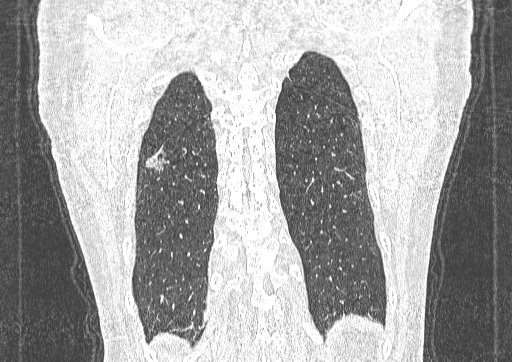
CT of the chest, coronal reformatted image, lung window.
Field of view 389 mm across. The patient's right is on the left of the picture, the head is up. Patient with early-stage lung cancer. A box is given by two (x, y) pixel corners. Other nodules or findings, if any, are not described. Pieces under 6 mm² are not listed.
FINDINGS: A nodule is seen in the mid right lung, surrounded by aerated lung; it measures about 19 x 17 mm here. It lies within (146, 151)-(165, 170).
Impression: In keeping with the known early-stage lung cancer.